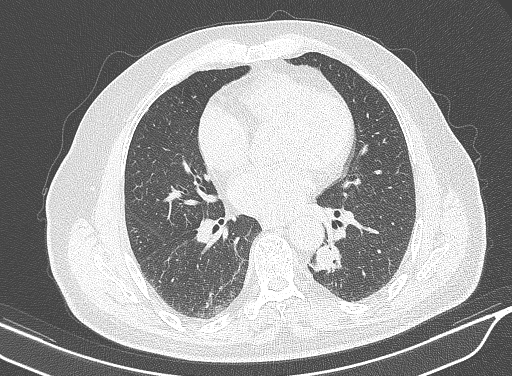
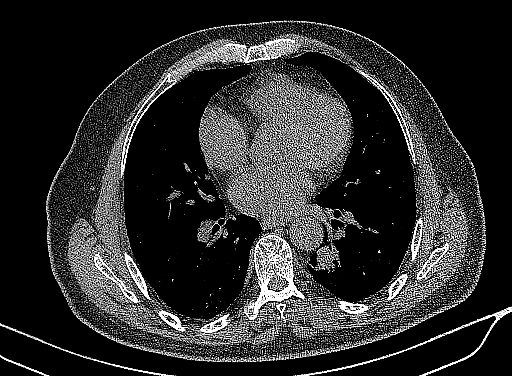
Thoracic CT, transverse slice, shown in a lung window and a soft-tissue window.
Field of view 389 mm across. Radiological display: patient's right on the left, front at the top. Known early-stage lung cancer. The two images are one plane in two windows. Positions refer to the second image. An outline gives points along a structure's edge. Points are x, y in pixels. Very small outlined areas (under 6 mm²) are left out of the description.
- Findings: This slice shows a solid nodule in the left lung, posteriorly, about 3.0 x 2.4 cm.
- Position: Its outline runs through 328,236 332,238 332,244 339,250 340,252 339,260 343,264 343,266 335,272 333,271 329,273 325,270 318,272 312,266 312,261 315,259 314,255 318,249 320,247 323,247 326,244 326,238.
- Impression: In keeping with the known early-stage lung cancer.